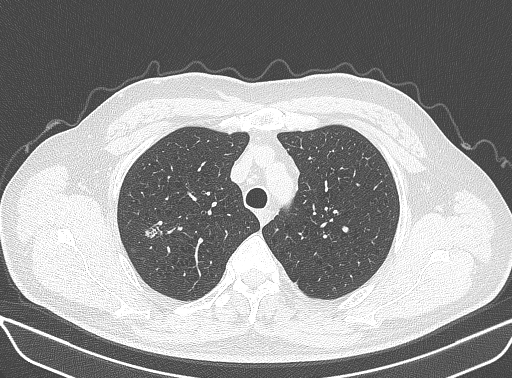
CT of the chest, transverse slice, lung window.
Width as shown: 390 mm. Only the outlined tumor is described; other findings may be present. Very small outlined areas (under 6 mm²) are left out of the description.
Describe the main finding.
Nodule within the upper right lung, with aerated lung around it, about 1.8 x 1.2 cm in this plane. Concerning for primary lung cancer.